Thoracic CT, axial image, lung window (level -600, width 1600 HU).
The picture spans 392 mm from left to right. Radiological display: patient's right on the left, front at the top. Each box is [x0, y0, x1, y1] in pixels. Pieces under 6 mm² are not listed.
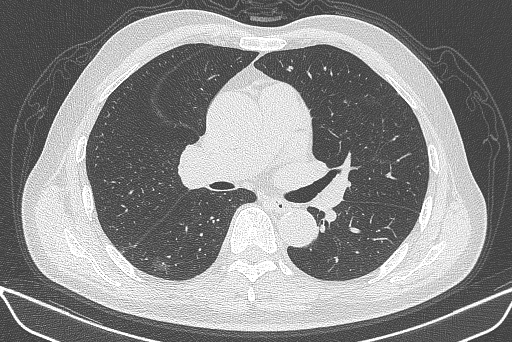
Description: There is a nodule within the mid right lung, with aerated lung around it, posteriorly, measuring about 16 x 13 mm on this slice. It lies within [152, 257, 172, 273].
Summary: Primary lung cancer should be considered.